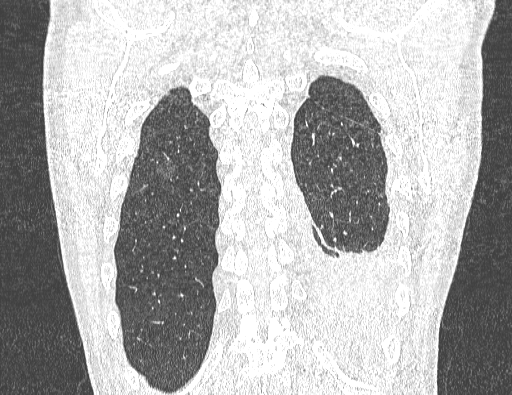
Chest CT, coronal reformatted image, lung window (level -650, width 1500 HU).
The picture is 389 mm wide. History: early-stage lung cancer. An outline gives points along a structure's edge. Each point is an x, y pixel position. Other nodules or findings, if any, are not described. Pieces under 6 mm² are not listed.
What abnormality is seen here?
This plane shows a pure ground-glass nodule in the mid right lung, surrounded by aerated lung, about 16 x 16 mm. In keeping with the known early-stage lung cancer.
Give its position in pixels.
Outline: 160,159 163,162 173,163 174,170 173,175 171,174 168,177 166,175 165,178 162,179 159,173 155,173 155,167 159,166.